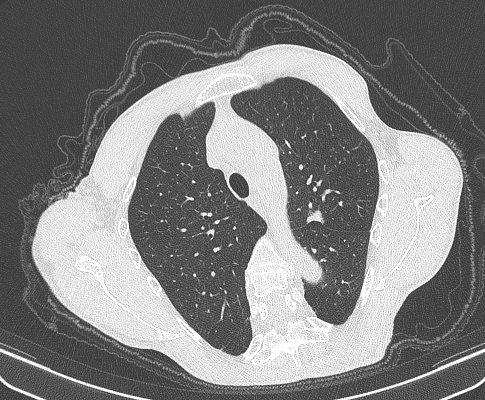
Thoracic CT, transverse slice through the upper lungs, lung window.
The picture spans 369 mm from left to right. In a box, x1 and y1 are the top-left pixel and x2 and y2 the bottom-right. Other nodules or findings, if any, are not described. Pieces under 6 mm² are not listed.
Nodule in the upper left lung, surrounded by aerated lung, about 15 by 12 mm in this plane. Location on the image: x1=305 y1=209 x2=324 y2=223. Concerning for primary lung cancer.